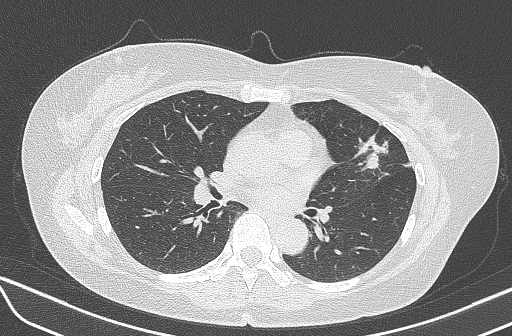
Thoracic CT, transverse slice, lung window.
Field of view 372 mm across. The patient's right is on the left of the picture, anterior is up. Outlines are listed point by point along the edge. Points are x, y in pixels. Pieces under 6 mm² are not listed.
Findings: A solid lesion is seen in the mid left lung, surrounded by aerated lung; it measures about 28 by 21 mm here. Outline: (373, 136) (377, 137) (376, 143) (380, 145) (382, 142) (385, 142) (389, 144) (389, 147) (387, 151) (381, 155) (378, 164) (374, 169) (365, 165) (359, 166) (359, 163) (364, 161) (365, 158) (357, 159) (357, 151) (366, 140).
IMPRESSION: Concerning for primary lung cancer.